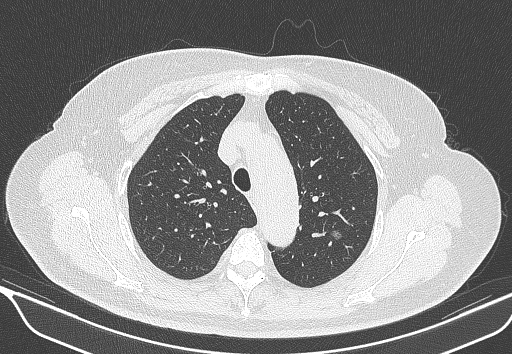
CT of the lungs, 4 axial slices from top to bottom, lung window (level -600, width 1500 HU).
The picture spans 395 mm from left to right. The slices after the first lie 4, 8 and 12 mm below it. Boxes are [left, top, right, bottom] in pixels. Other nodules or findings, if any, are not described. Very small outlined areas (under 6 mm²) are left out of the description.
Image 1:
This slice shows a nodule in the upper left lung, surrounded by aerated lung, posteriorly, about 9 x 9 mm. This slice lies near the upper end of the tumor. Location on the image: [332, 229, 342, 239].
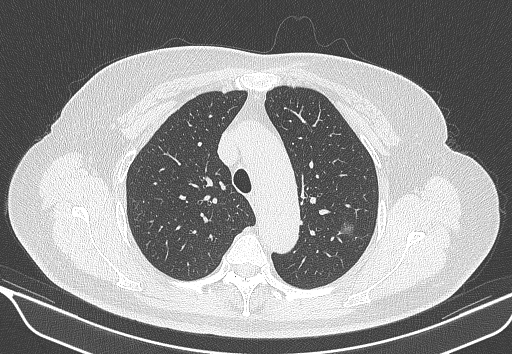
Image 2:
The nodule measures about 17 x 13 mm here. Position: [335, 222, 353, 239].
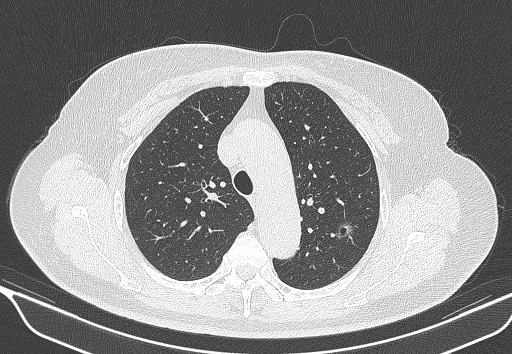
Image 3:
The nodule measures about 1.6 x 1.5 cm here. Location on the image: [336, 222, 354, 239].
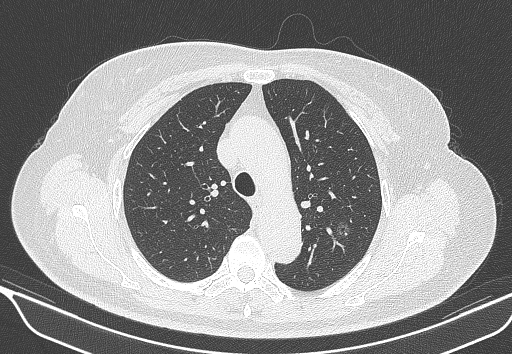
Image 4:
It measures about 15 by 13 mm on this slice. It lies within [335, 223, 353, 239].
Summary: Nodule measuring 16 x 15 mm on its widest slice and 21 mm from top to bottom, volume about 1.9 mL. Concerning for primary lung cancer.